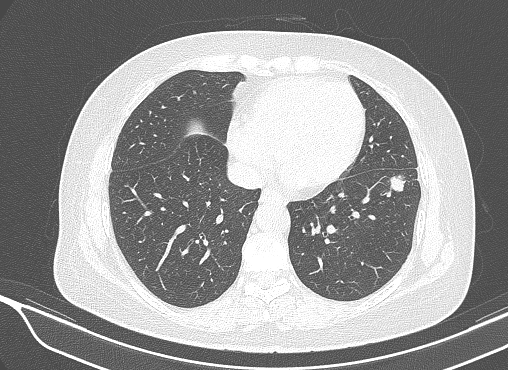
CT of the lungs, series of 6 axial images, cranial to caudal, lung window (level -700, width 1500 HU).
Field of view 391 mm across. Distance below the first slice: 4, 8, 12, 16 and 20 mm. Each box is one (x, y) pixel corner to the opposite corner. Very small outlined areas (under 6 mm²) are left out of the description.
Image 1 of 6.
This slice shows a nodule within the lower left lung, with aerated lung around it, about 14 x 13 mm. This slice lies near the upper end of the tumor. Its bounding box is (390, 175) to (405, 191).
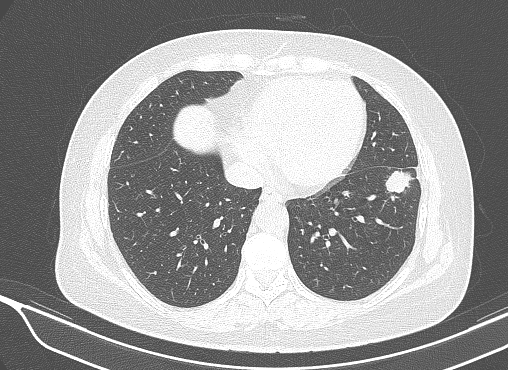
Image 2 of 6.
The solid nodule measures about 21 by 17 mm here.
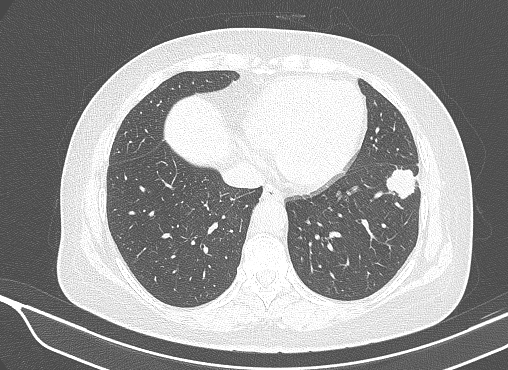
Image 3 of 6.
At this level it is about 26 by 24 mm.
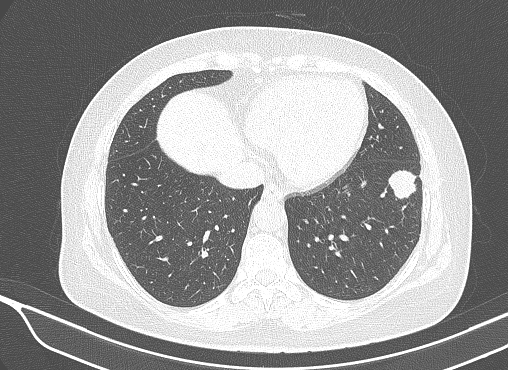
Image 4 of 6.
At this level it is about 23 by 23 mm.
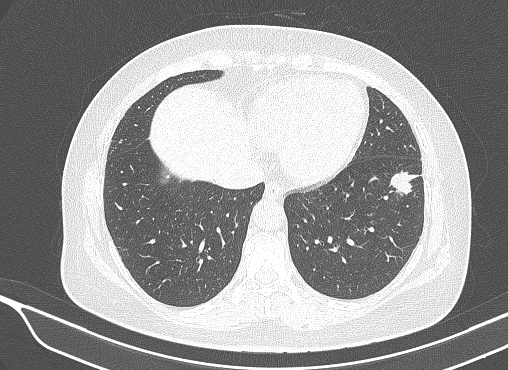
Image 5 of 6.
It measures about 2.3 x 1.8 cm on this slice.
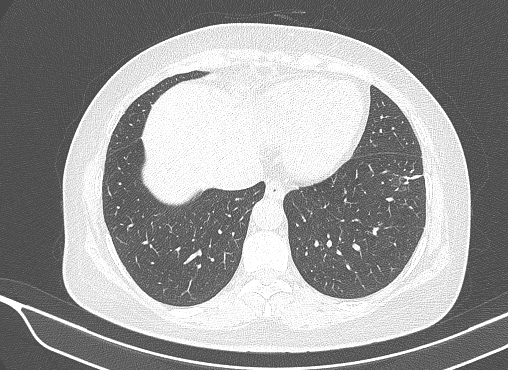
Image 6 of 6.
It measures about 10 by 9 mm on this slice. The tumor is larger on the slices above. Its bounding box is (397, 175) to (409, 186).
Summary: Solid nodule measuring 26 by 24 mm on its widest slice and 23 mm from top to bottom, volume about 5.8 mL. Primary lung cancer should be considered.